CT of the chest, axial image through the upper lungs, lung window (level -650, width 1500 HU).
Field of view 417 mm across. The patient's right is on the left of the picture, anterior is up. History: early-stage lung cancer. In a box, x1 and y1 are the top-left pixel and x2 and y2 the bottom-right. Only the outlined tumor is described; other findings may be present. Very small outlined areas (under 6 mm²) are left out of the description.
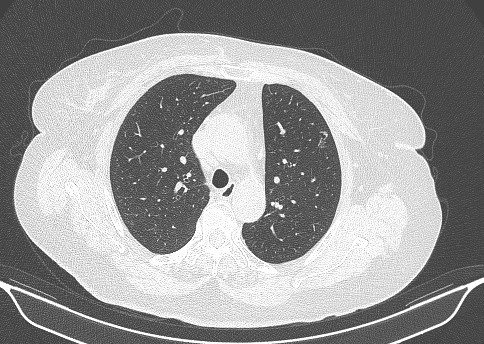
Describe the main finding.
A nodule is seen in the upper left lung, surrounded by aerated lung; it measures about 18 by 15 mm here. In keeping with the known early-stage lung cancer.
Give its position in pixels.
Location on the image: x1=315 y1=130 x2=329 y2=148.